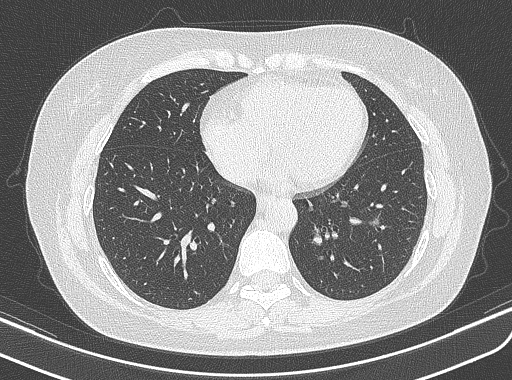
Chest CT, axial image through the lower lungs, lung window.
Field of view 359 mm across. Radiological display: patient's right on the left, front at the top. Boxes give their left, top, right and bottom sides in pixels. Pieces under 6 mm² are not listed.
Findings: This slice shows a lesion in the lower left lung, surrounded by aerated lung, about 10 by 8 mm. The tumor is larger on the slices above. Its bounding box is left=368, top=216, right=380, bottom=226.